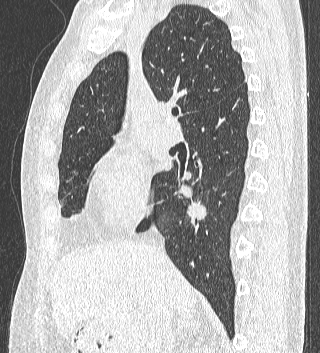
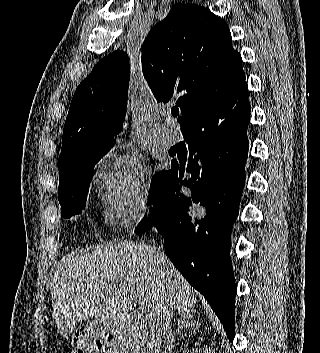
CT of the lungs, sagittal reformat through the right lung, shown in a lung window and a soft-tissue window.
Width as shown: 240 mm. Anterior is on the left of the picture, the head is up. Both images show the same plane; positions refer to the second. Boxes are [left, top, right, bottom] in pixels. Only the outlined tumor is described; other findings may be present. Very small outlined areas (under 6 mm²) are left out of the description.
Findings: This plane shows a solid nodule within the lower right lung, with aerated lung around it, about 1.8 x 1.7 cm. It has a median CT number of about 10 HU. It lies within [188, 203, 207, 223].
IMPRESSION: Suspicious for primary lung cancer.